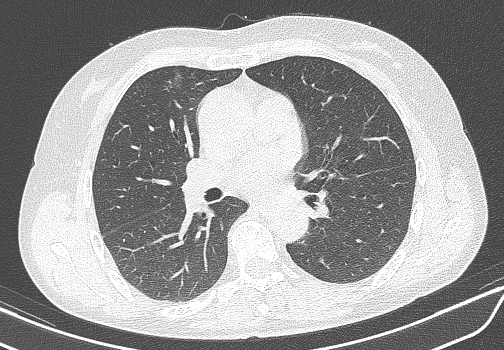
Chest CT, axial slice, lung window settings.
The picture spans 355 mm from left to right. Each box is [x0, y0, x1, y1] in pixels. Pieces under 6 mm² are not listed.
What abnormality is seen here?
A nodule is seen within the mid right lung, with aerated lung around it, toward the front; it measures about 10 by 5 mm here. This slice lies near the lower end of the tumor.
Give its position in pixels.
It lies within [171, 75, 180, 87].